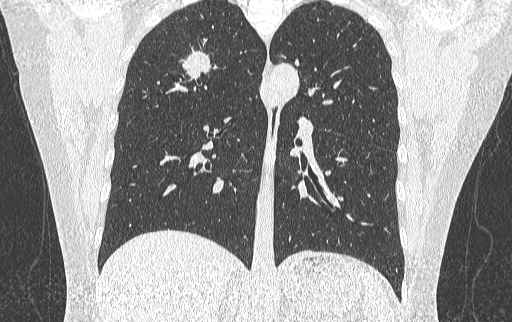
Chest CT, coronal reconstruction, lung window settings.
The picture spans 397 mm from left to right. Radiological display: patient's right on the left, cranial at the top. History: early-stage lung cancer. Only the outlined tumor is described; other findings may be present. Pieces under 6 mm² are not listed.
Solid nodule within the upper right lung, with aerated lung around it, about 25 x 23 mm in this plane. This is the known early-stage lung cancer.